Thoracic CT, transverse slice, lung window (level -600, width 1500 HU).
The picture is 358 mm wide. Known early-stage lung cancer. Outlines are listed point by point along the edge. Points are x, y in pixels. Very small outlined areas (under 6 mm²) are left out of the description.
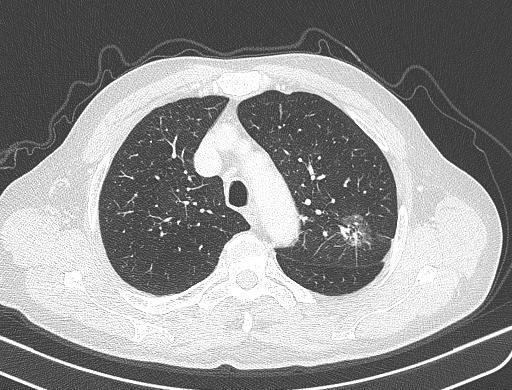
Findings: This slice shows a lesion within the upper left lung, with aerated lung around it, about 29 x 26 mm. Outline: 352,213 355,213 360,217 360,224 364,223 369,228 373,228 376,232 371,242 366,244 361,243 357,249 350,247 343,237 340,238 335,233 338,228 344,225 344,218.
Impression: In keeping with the known early-stage lung cancer.